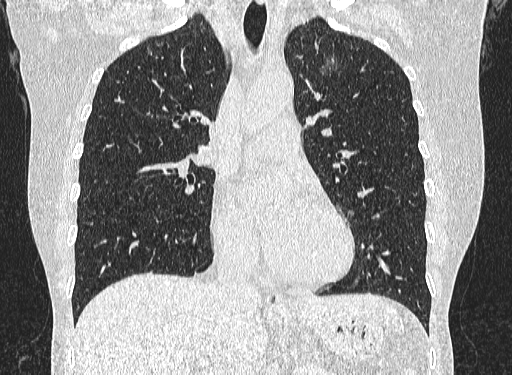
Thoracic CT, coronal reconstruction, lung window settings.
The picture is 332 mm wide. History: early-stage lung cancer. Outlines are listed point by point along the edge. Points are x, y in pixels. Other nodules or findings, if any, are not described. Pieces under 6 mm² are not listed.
On this image: A nodule is seen in the upper left lung, surrounded by aerated lung; it measures about 18 x 16 mm here. Its outline runs through (331, 52) (335, 52) (336, 56) (342, 60) (342, 73) (336, 73) (334, 78) (327, 78) (324, 73) (320, 73) (319, 68) (322, 65) (323, 57) (329, 56).
Conclusion: In keeping with the known early-stage lung cancer.